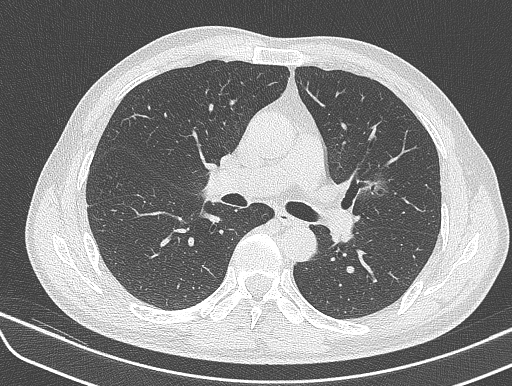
Thoracic CT, axial slice through the mid lungs, lung window.
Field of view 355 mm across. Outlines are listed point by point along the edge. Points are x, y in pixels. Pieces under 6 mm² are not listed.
- Findings: Pure ground-glass nodule in the mid left lung, surrounded by aerated lung, about 2.2 x 1.6 cm in this plane.
- Position: Its edge follows (378, 174) (382, 175) (386, 181) (385, 192) (379, 200) (364, 199) (361, 196) (362, 185) (366, 186) (368, 184) (368, 181) (371, 181).
- Impression: Suspicious for primary lung cancer.